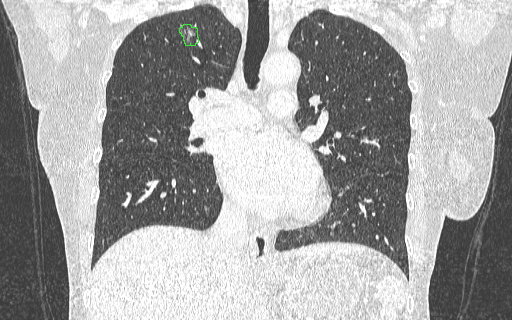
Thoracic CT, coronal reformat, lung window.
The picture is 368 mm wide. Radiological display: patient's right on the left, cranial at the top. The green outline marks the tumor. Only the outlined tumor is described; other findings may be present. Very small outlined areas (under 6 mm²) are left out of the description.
On this image: There is a nodule within the upper right lung, with aerated lung around it, measuring about 16 by 12 mm on this plane.
Conclusion: Suspicious for primary lung cancer.